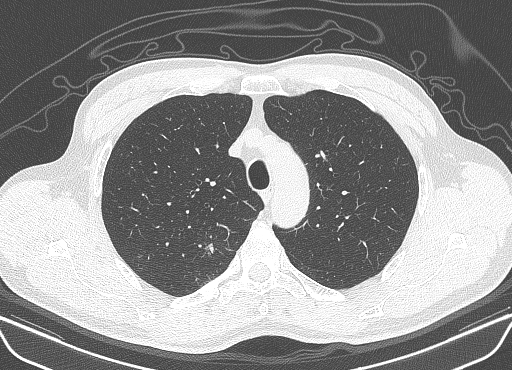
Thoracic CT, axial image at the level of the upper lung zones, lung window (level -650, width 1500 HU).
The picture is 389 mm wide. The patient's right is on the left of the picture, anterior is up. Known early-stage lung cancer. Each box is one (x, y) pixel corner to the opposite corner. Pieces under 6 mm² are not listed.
Description: This slice shows a nodule in the upper right lung, toward the back, about 11 x 8 mm. The tumor is larger on the slices above. It lies within (204, 243) to (215, 256).